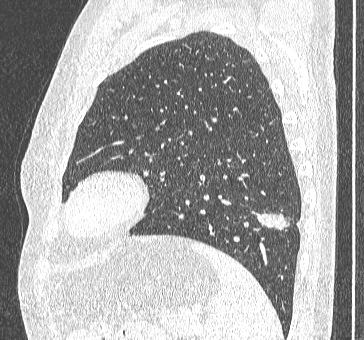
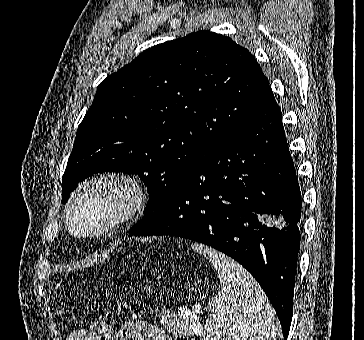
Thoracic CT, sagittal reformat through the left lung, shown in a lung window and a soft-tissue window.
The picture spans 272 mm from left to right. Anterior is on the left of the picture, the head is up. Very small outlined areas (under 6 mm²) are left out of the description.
Description: Lesion within the lower left lung, with aerated lung around it, posteriorly, about 24 by 16 mm in this plane. It has a median density of about 20 HU.
Conclusion: Concerning for primary lung cancer.